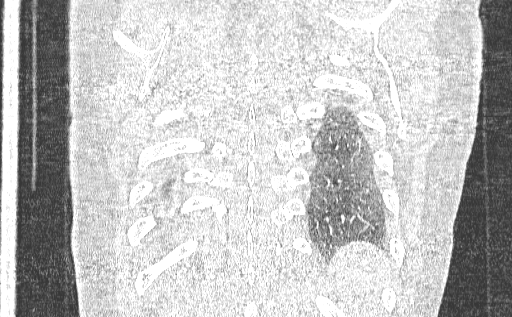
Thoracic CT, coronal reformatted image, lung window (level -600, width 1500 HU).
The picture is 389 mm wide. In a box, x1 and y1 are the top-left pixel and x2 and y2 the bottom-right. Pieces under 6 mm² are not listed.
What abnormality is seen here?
A nodule is seen within the mid left lung; it measures about 9 x 6 mm here. Only the margin of the tumor lies in this plane.
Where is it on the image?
It lies within x1=356 y1=134 x2=363 y2=144.